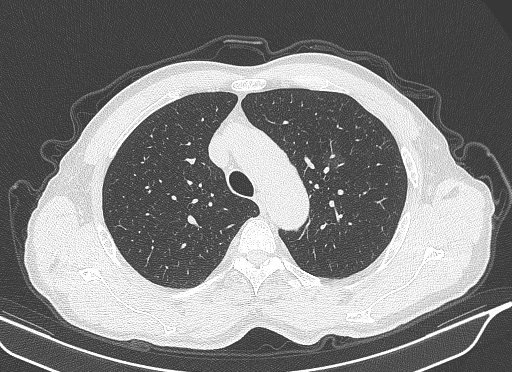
CT of the lungs, axial slice through the upper lungs, lung window.
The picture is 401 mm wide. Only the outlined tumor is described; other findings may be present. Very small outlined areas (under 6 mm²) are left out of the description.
There is a pure ground-glass nodule within the upper left lung, with aerated lung around it, measuring about 18 x 16 mm on this slice. Suspicious for primary lung cancer.